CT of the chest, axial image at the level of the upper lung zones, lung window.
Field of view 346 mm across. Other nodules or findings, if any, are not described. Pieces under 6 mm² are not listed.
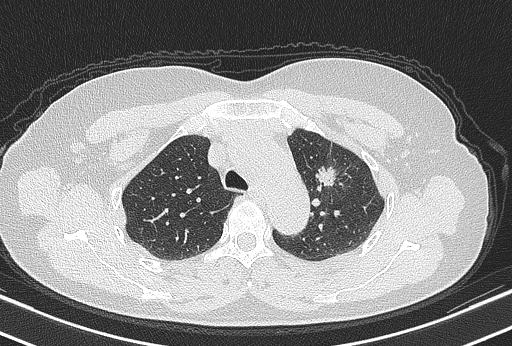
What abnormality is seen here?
Solid nodule within the upper left lung, with aerated lung around it, about 1.8 x 1.5 cm in this plane. Concerning for primary lung cancer.